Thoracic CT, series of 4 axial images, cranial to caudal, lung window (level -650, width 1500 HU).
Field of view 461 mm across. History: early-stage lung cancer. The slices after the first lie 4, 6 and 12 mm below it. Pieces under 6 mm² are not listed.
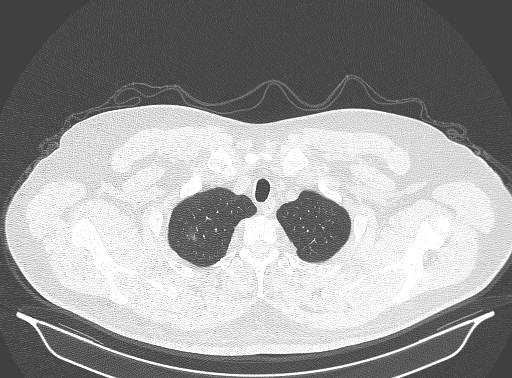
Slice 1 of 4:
A nodule is seen in the upper right lung, surrounded by aerated lung; it measures about 1.6 x 1.0 cm here.
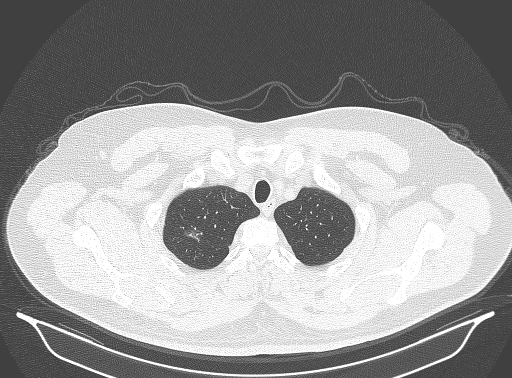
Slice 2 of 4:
It measures about 19 by 14 mm on this slice.
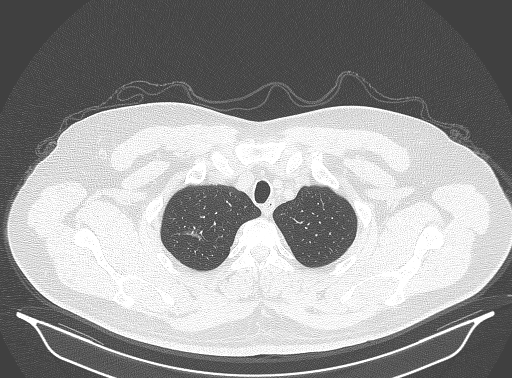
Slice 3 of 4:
At this level it is about 20 x 15 mm.
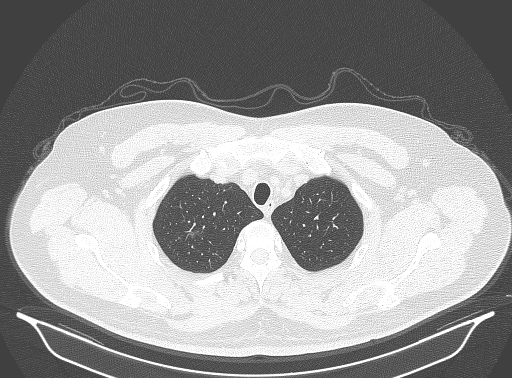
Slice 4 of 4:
It measures about 17 x 10 mm on this slice.
Impression: Pure ground-glass nodule measuring 1.9 x 1.4 cm on its widest slice and 19 mm from top to bottom, volume about 1.8 mL. This is the known early-stage lung cancer.